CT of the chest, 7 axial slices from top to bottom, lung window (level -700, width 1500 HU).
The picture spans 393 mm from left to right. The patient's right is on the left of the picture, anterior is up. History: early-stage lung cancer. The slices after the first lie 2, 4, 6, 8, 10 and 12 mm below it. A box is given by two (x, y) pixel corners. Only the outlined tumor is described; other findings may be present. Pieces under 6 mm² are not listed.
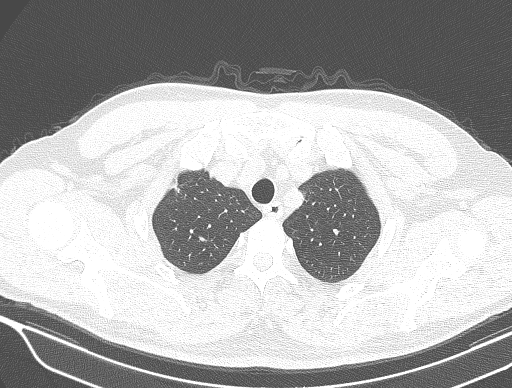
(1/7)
This slice shows a nodule within the upper right lung, with aerated lung around it, toward the front, about 14 by 7 mm. Position: (175, 183)-(184, 199).
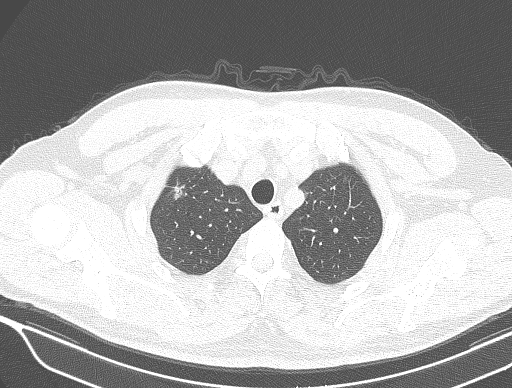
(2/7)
At this level it is about 16 by 9 mm. Its bounding box is (173, 181)-(185, 200).
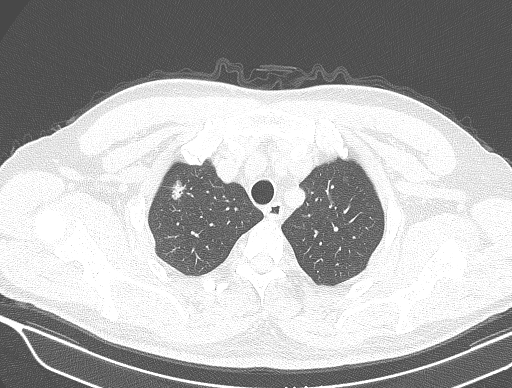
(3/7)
The nodule measures about 1.6 x 1.2 cm here. Location on the image: (172, 180)-(188, 199).
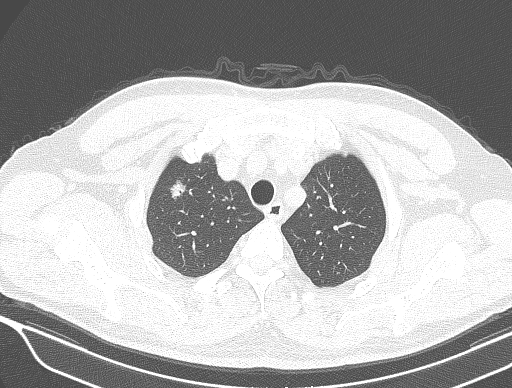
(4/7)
At this level it is about 15 x 14 mm. Position: (171, 180)-(188, 198).
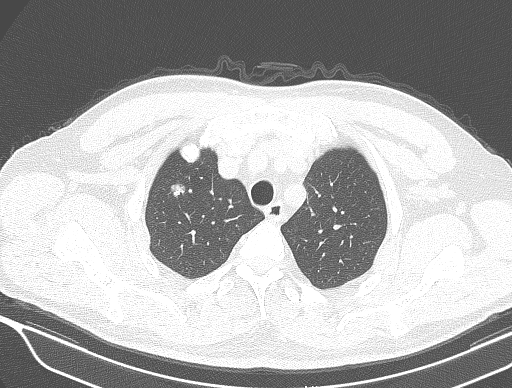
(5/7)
The nodule measures about 14 x 12 mm here. It lies within (170, 181)-(186, 196).
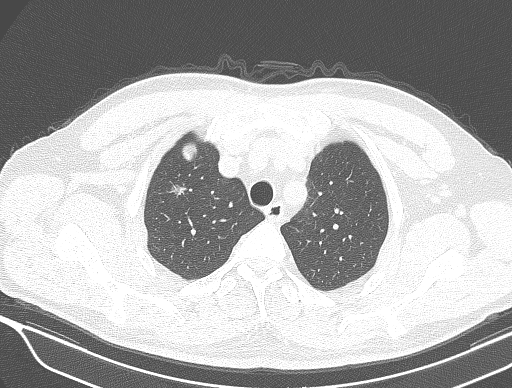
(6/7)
At this level it is about 12 by 10 mm. Position: (171, 184)-(185, 196).
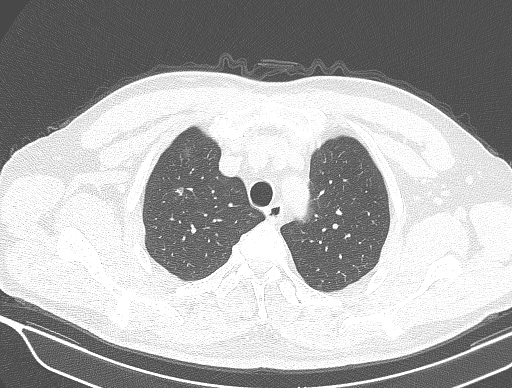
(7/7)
It measures about 7 x 7 mm on this slice. This slice lies near the lower end of the tumor. It lies within (177, 187)-(184, 195).
Impression: Nodule measuring 15 x 14 mm on its widest slice and 16 mm from top to bottom, volume about 1.3 mL. In keeping with the known early-stage lung cancer.